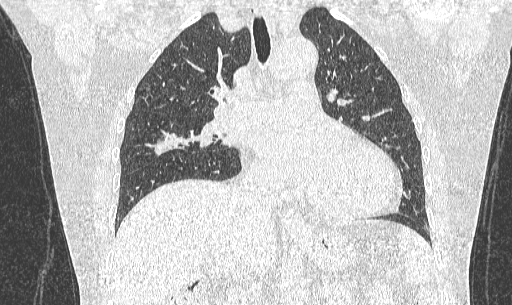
CT of the chest, coronal reformatted image, lung window (level -600, width 1500 HU).
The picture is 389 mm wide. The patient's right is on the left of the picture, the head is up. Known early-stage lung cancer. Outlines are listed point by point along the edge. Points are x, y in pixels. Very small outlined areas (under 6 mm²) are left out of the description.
Description: A nodule is seen within the right lung, with aerated lung around it; it measures about 2.7 x 1.8 cm here. Its edge follows 167,130 172,130 177,140 180,140 183,137 185,138 188,144 187,145 185,142 183,144 182,142 178,146 179,150 167,149 165,152 161,154 160,152 158,157 155,153 154,143.
IMPRESSION: In keeping with the known early-stage lung cancer.